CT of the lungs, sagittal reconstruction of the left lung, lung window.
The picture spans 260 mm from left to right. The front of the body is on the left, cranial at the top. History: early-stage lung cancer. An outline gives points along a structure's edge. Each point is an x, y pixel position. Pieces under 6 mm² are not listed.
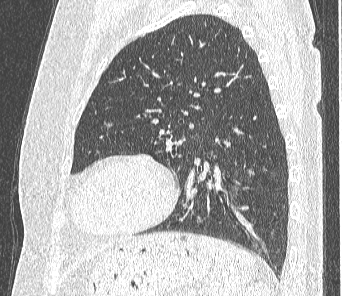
Description: Nodule within the mid left lung, with aerated lung around it, anteriorly, about 13 x 8 mm in this plane. Its edge follows (101, 118) (103, 120) (114, 121) (115, 122) (114, 127) (106, 127) (105, 125) (102, 125) (100, 123).
Conclusion: In keeping with the known early-stage lung cancer.